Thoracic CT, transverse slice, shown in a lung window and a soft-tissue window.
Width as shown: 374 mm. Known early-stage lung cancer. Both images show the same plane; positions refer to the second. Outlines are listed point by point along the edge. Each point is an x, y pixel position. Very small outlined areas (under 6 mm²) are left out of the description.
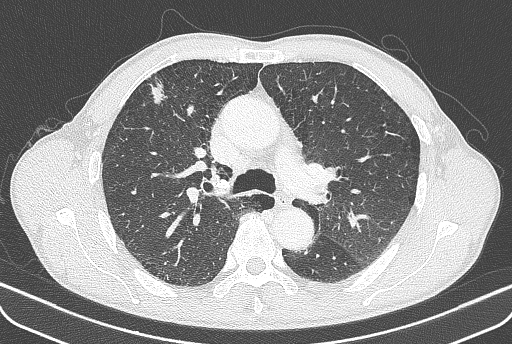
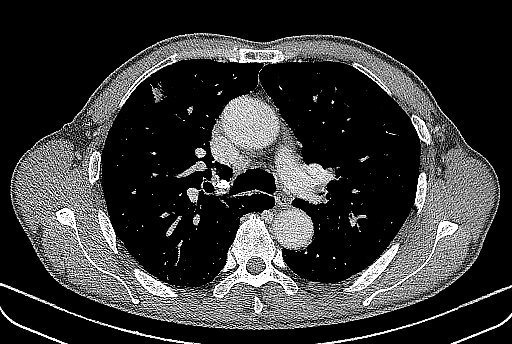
- Findings: A solid nodule is seen in the mid right lung, surrounded by aerated lung, anteriorly; it measures about 16 x 12 mm here.
- Position: (159, 83) (162, 84) (163, 86) (164, 98) (161, 103) (158, 104) (153, 100) (152, 98) (153, 94) (150, 89) (151, 87).
- Impression: This is the known early-stage lung cancer.